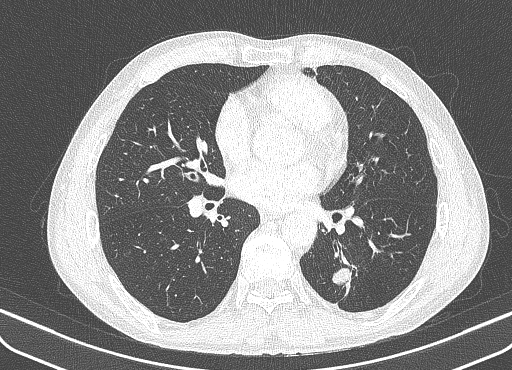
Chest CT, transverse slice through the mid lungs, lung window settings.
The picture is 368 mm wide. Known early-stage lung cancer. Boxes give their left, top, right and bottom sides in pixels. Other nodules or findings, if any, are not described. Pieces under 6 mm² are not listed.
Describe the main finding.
Solid nodule within the mid left lung, with aerated lung around it, posteriorly, about 22 by 12 mm in this plane. This is the known early-stage lung cancer.
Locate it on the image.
Position: left=332, top=264, right=358, bottom=285.